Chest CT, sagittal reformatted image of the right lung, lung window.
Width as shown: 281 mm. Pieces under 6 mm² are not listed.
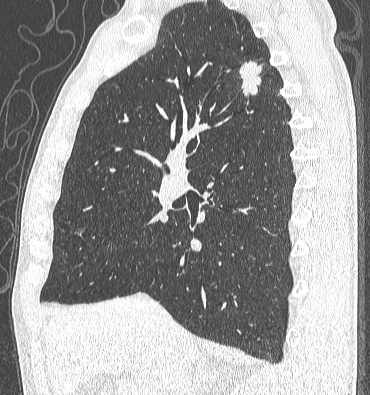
This plane shows a solid nodule within the upper right lung, with aerated lung around it, posteriorly, about 30 by 20 mm. Suspicious for primary lung cancer.